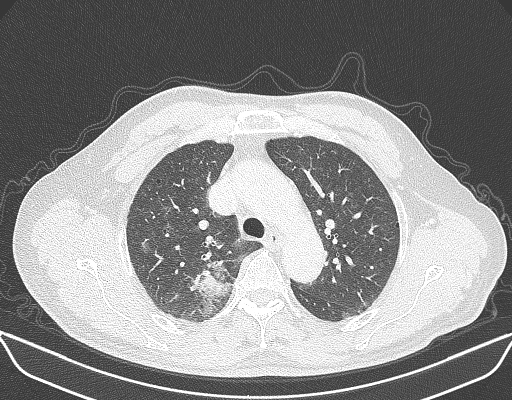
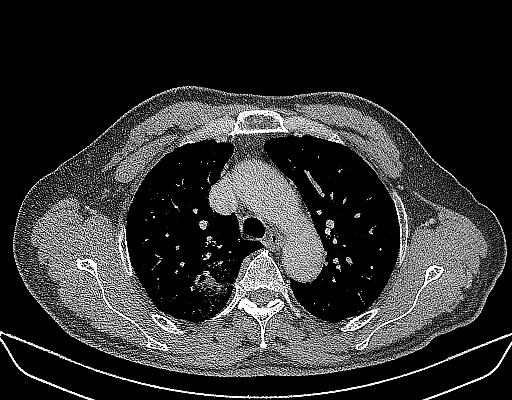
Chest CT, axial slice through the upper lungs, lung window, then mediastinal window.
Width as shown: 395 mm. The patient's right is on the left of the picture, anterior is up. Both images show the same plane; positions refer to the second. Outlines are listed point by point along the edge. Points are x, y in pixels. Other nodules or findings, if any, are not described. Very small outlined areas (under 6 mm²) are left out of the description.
Findings: Mass in the upper right lung, toward the back, about 36 x 24 mm in this plane. Its edge follows (215, 259) (220, 260) (222, 263) (221, 267) (222, 269) (222, 291) (218, 295) (216, 300) (210, 304) (207, 304) (202, 299) (199, 298) (194, 292) (195, 274) (197, 271) (203, 268) (208, 269) (210, 272) (212, 268) (211, 263).
Summary: Suspicious for primary lung cancer.